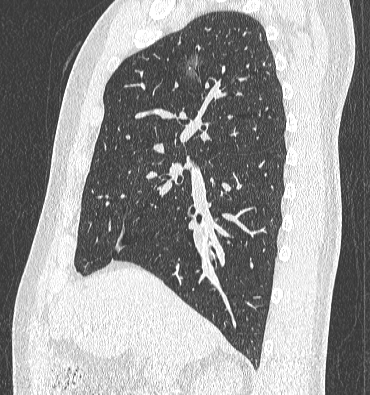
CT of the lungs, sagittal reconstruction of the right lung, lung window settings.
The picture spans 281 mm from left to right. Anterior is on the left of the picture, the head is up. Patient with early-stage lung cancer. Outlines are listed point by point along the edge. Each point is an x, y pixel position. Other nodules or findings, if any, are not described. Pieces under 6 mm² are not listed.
A pure ground-glass nodule is seen in the upper right lung, surrounded by aerated lung; it measures about 20 x 13 mm here. Its edge follows 193,54 199,55 201,65 196,67 197,77 188,77 187,59 189,55. This is the known early-stage lung cancer.